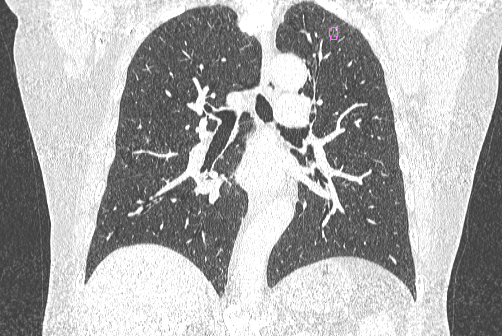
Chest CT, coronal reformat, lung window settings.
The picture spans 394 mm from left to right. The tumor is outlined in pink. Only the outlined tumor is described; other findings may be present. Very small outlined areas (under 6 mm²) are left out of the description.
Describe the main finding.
There is a lesion in the upper left lung, surrounded by aerated lung, measuring about 9 by 7 mm on this plane. This plane passes near the tumor's edge.